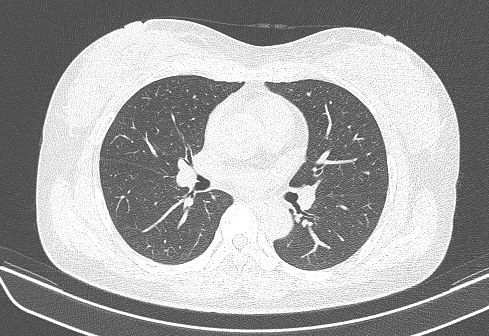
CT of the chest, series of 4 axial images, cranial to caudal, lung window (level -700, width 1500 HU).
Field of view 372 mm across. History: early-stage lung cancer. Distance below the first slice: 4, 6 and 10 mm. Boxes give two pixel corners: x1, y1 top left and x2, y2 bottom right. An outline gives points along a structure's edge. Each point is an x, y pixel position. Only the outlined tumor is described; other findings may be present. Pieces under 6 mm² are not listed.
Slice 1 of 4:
There is a nodule within the mid right lung, measuring about 12 by 6 mm on this slice. The tumor is larger on the slices below. Its edge follows 118,131 121,134 118,136 115,133 114,134 115,137 113,139 107,136 109,133 113,132 116,133.
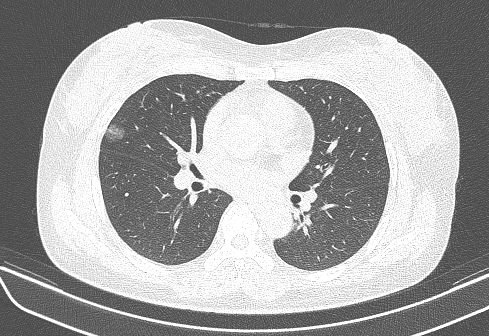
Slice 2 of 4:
The nodule measures about 15 x 14 mm here. Position: x1=106 y1=123 x2=125 y2=140.
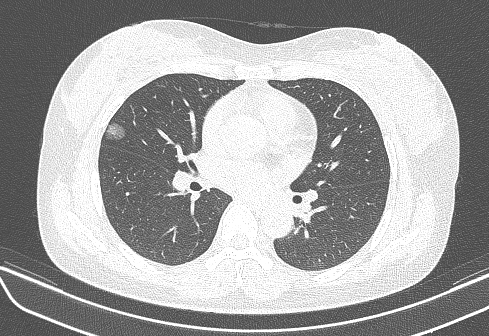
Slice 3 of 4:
The nodule measures about 1.7 x 1.4 cm here. Position: x1=106 y1=122 x2=126 y2=141.
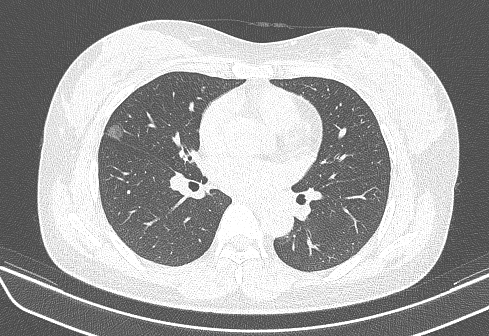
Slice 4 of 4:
A nodule is seen within the mid right lung, with aerated lung around it; it measures about 14 by 12 mm here. Position: x1=107 y1=125 x2=124 y2=139.
Summary: The nodule measures 17 by 14 mm at its widest and spans 14 mm craniocaudally. In keeping with the known early-stage lung cancer.